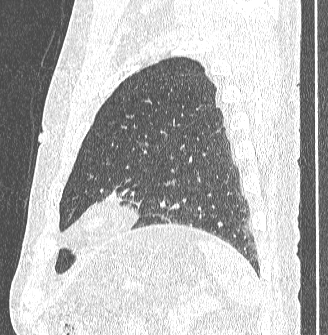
Thoracic CT, sagittal reconstruction through the left lung, lung window (level -700, width 1500 HU).
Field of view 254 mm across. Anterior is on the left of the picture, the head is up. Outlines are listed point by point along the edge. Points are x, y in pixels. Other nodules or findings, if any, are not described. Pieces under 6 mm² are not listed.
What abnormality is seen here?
This plane shows a nodule within the lower left lung, about 15 by 13 mm. Primary lung cancer should be considered.
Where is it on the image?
Its outline runs through (110, 191) (112, 192) (115, 191) (119, 193) (120, 198) (117, 204) (114, 204) (113, 201) (111, 200) (110, 203) (105, 205) (104, 204) (105, 195) (106, 193).